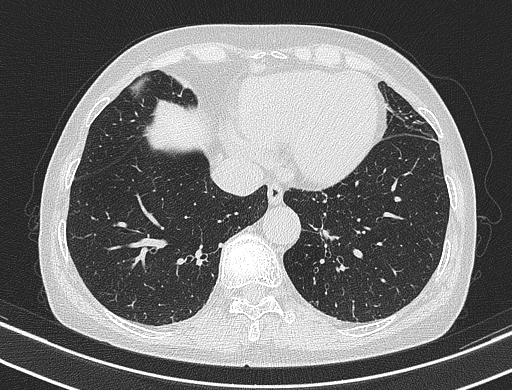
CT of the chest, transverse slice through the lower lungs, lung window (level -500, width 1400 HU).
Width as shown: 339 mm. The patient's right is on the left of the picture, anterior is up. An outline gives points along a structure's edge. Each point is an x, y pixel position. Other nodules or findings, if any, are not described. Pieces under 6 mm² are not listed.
{"findings": "A nodule is seen in the lower left lung, surrounded by aerated lung; it measures about 13 x 9 mm here.", "position": "322,225 323,230 326,230 328,228 330,234 336,234 336,238 323,239 321,234.", "impression": "Suspicious for primary lung cancer."}